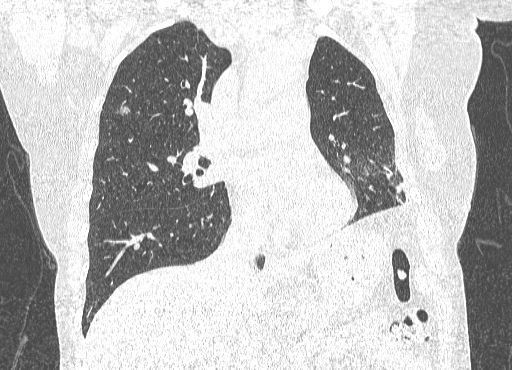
CT of the lungs, coronal reformat, lung window.
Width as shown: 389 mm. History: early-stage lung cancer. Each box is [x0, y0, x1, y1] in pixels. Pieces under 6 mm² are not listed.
Nodule within the right lung, with aerated lung around it, about 11 by 10 mm in this plane. It lies within [119, 104, 130, 115]. This is the known early-stage lung cancer.